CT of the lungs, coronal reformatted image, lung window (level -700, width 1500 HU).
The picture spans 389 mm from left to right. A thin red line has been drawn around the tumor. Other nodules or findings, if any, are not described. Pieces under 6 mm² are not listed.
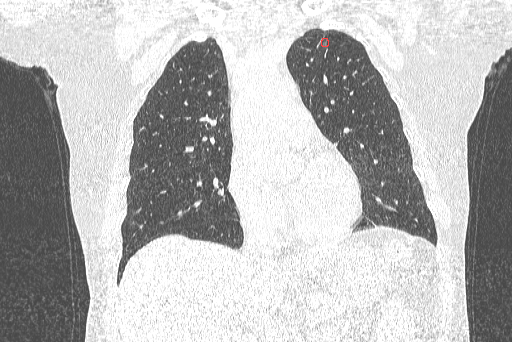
Description: This plane shows a nodule within the upper left lung, with aerated lung around it, about 6 x 5 mm. Only the margin of the tumor lies in this plane.